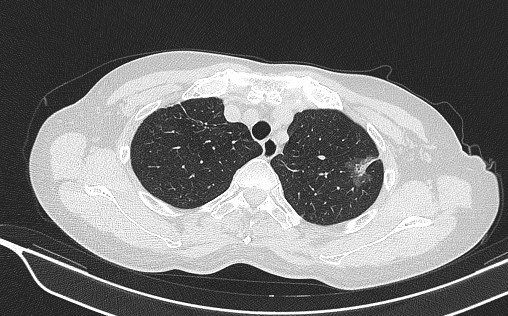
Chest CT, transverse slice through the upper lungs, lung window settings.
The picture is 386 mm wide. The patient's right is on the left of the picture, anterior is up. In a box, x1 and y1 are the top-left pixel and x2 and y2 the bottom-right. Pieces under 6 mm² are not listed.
- Findings: There is a nodule within the upper left lung, with aerated lung around it, measuring about 27 x 24 mm on this slice.
- Position: It lies within x1=345 y1=156 x2=377 y2=186.
- Impression: Suspicious for primary lung cancer.